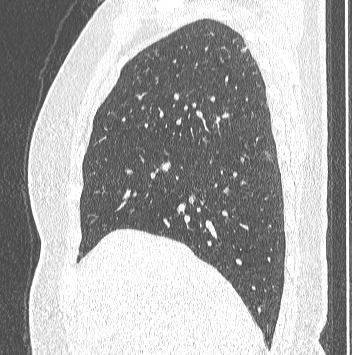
Thoracic CT, sagittal reconstruction of the right lung, lung window.
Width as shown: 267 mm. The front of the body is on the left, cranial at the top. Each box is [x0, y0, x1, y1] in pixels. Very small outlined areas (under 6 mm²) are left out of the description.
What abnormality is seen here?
A nodule is seen within the upper right lung, with aerated lung around it, toward the back; it measures about 6 by 3 mm here. This plane passes near the tumor's edge.
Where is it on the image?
It lies within [241, 47, 244, 54].